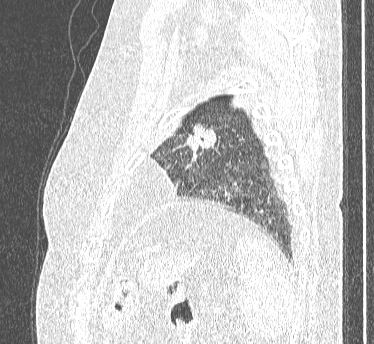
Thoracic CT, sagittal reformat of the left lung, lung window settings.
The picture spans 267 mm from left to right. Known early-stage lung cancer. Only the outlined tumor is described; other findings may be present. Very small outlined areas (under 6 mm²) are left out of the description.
Findings: There is a nodule in the mid left lung, surrounded by aerated lung, measuring about 2.3 x 2.1 cm on this plane.
IMPRESSION: This is the known early-stage lung cancer.